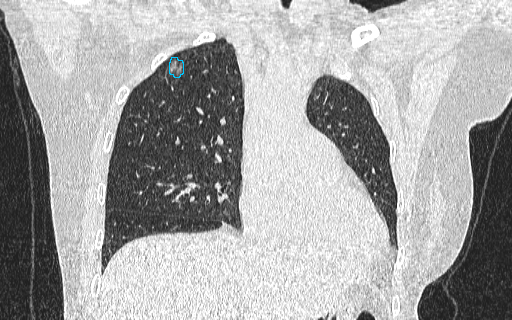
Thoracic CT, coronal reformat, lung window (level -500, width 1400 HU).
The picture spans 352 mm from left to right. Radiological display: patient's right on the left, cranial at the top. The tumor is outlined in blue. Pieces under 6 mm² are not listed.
Nodule in the upper right lung, surrounded by aerated lung, about 14 by 10 mm in this plane. Suspicious for primary lung cancer.